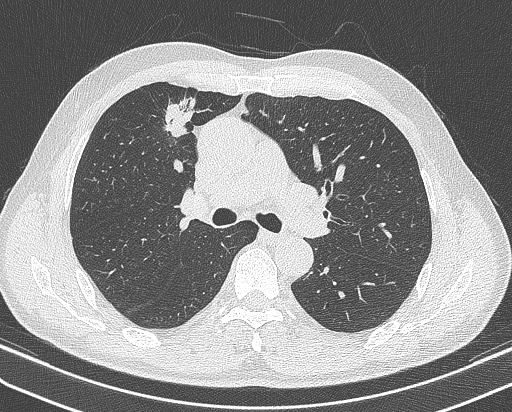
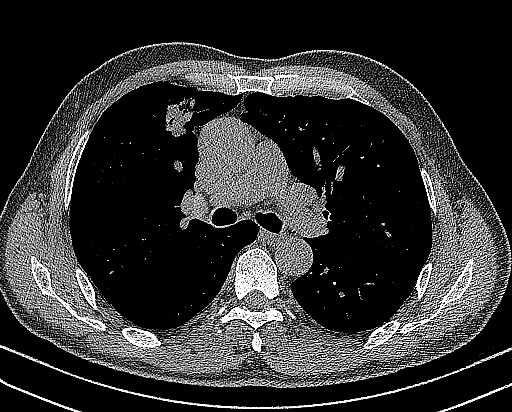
Thoracic CT, axial image through the mid lungs, lung window, then mediastinal window.
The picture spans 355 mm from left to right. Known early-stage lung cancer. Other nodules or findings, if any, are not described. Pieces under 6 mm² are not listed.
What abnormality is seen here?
This slice shows a solid mass within the mid right lung, with aerated lung around it, anteriorly, about 32 by 21 mm. This is the known early-stage lung cancer.